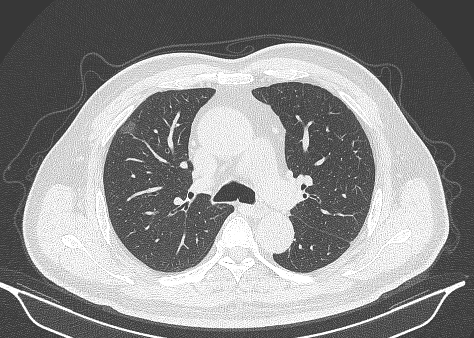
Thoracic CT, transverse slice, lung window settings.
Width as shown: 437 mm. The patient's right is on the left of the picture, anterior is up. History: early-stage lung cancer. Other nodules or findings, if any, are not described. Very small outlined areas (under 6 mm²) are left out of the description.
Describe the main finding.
There is a nodule in the right lung, toward the front, measuring about 1.9 x 1.6 cm on this slice. This is the known early-stage lung cancer.